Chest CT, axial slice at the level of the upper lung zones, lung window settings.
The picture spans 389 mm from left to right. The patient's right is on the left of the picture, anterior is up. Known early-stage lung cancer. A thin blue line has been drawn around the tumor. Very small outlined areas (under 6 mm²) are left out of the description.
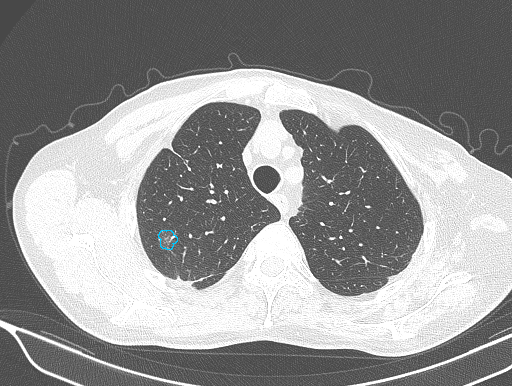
A nodule is seen in the upper right lung, surrounded by aerated lung, toward the back; it measures about 15 x 13 mm here. This is the known early-stage lung cancer.